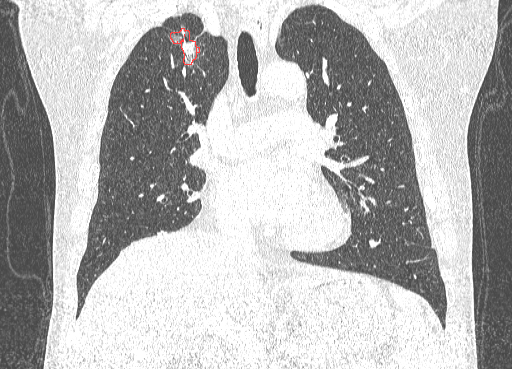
CT of the lungs, coronal reconstruction, lung window.
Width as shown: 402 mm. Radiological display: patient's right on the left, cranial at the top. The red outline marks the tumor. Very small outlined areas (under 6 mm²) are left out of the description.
- Findings: Lesion within the upper right lung, with aerated lung around it, about 2.8 x 1.5 cm in this plane. Only the margin of the tumor lies in this plane.